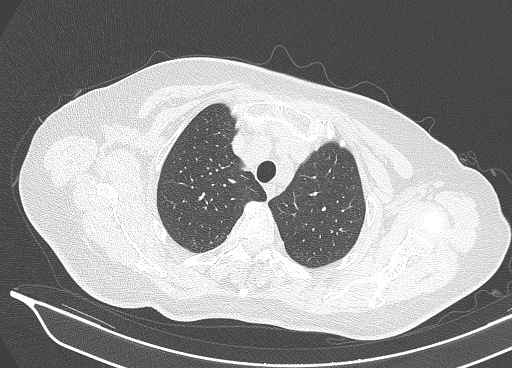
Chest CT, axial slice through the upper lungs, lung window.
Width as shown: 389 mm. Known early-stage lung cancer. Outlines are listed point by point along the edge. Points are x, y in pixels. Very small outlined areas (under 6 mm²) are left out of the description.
There is a ground-glass nodule within the upper left lung, with aerated lung around it, measuring about 1.4 x 1.1 cm on this slice. Its outline runs through (316, 170) (317, 171) (316, 174) (319, 177) (319, 179) (313, 184) (310, 182) (306, 184) (302, 180) (304, 175) (306, 173) (309, 174) (311, 171) (312, 173) (310, 175) (312, 177) (316, 174) (315, 172). This is the known early-stage lung cancer.